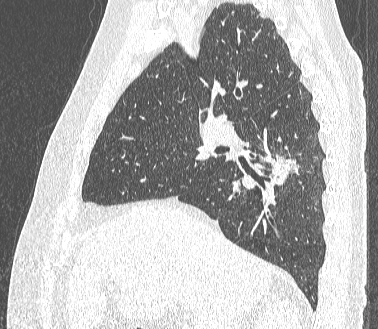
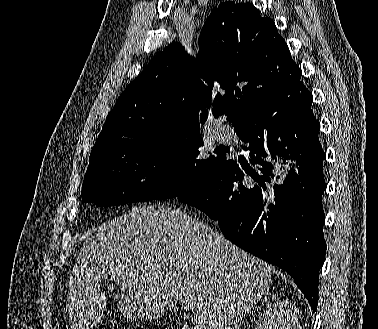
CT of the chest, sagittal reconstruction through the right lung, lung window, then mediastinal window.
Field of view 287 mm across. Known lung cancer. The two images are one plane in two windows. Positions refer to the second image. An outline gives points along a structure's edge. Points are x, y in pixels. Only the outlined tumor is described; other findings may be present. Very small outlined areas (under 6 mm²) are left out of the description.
On this image: This plane shows a solid mass within the right lung, with aerated lung around it, toward the back, about 44 x 26 mm. Its edge follows 277,154 284,158 296,158 298,161 298,174 292,174 286,180 285,189 283,190 279,189 278,183 273,190 275,192 273,206 266,206 262,198 261,187 264,186 263,180 266,172 269,174 272,170 268,158 273,158.
Impression: This is the known lung cancer.